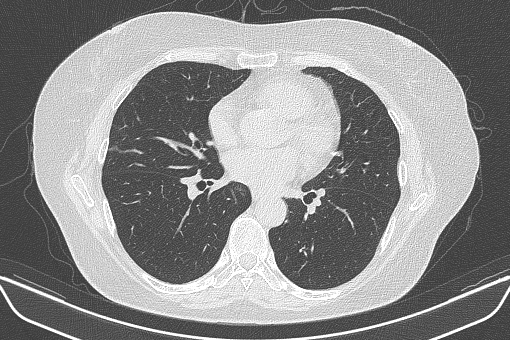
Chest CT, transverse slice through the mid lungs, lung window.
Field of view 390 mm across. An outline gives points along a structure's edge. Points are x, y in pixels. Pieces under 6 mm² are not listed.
FINDINGS: There is a nodule within the mid right lung, with aerated lung around it, measuring about 18 x 16 mm on this slice. Outline: (118, 132) (120, 132) (124, 138) (124, 141) (130, 146) (128, 149) (121, 148) (120, 149) (122, 151) (119, 151) (118, 154) (117, 151) (112, 150) (110, 148) (111, 144) (115, 144) (118, 140) (116, 136).
Impression: Primary lung cancer should be considered.